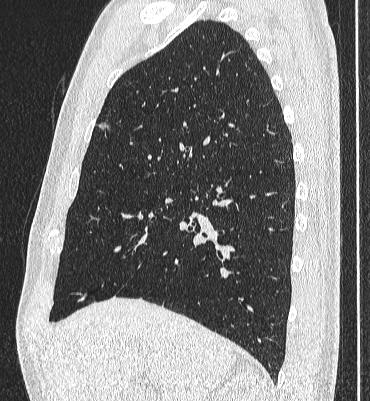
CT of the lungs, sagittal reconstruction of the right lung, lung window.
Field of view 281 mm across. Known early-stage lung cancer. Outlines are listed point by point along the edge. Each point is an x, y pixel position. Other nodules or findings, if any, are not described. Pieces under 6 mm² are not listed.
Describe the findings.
Pure ground-glass nodule in the right lung, toward the front, about 14 by 12 mm in this plane. In keeping with the known early-stage lung cancer.
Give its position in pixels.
Outline: 105,117 110,117 110,127 106,129 105,132 103,133 97,127 96,124 97,121 100,120 100,118.